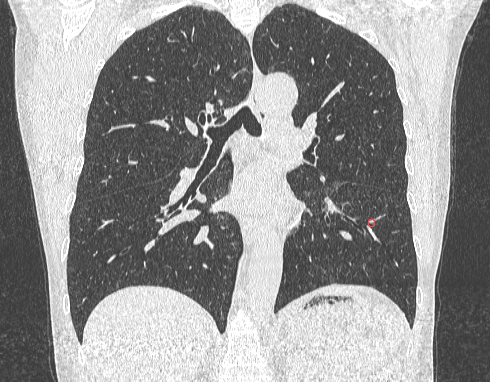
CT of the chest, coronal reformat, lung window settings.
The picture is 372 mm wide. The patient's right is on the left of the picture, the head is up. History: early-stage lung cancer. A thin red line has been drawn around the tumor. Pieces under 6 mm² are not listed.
Findings: This plane shows a nodule within the lower left lung, with aerated lung around it, about 5 by 4 mm. This plane passes near the tumor's edge.